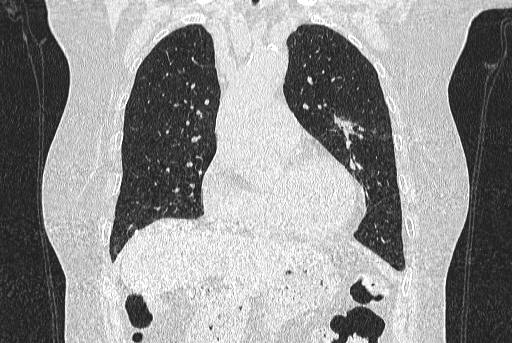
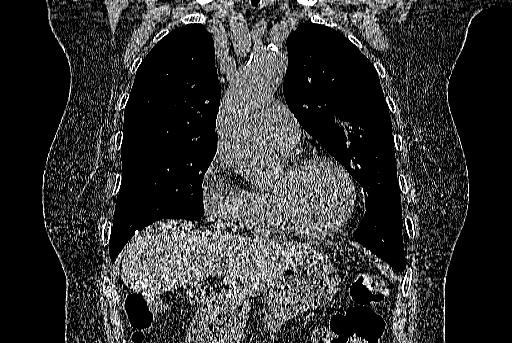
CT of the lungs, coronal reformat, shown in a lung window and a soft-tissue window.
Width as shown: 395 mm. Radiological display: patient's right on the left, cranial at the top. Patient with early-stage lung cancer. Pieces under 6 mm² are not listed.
Solid nodule in the mid left lung, surrounded by aerated lung, about 18 x 13 mm in this plane. This is the known early-stage lung cancer.